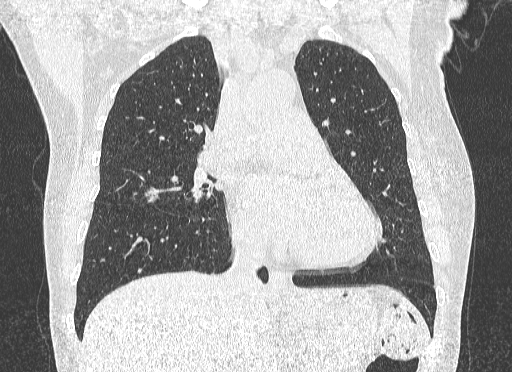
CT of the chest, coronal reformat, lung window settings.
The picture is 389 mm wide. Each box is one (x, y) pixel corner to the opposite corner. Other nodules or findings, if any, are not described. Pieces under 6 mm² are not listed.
This plane shows a nodule in the right lung, surrounded by aerated lung, about 13 x 11 mm. Location on the image: (145, 188) to (158, 203). Concerning for primary lung cancer.